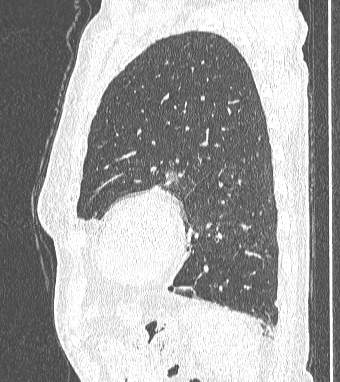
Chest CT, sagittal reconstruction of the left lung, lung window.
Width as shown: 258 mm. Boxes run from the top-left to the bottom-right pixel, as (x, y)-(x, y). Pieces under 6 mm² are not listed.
This plane shows a nodule within the mid left lung, about 1.7 x 1.2 cm. Position: (162, 170)-(178, 189). Concerning for primary lung cancer.